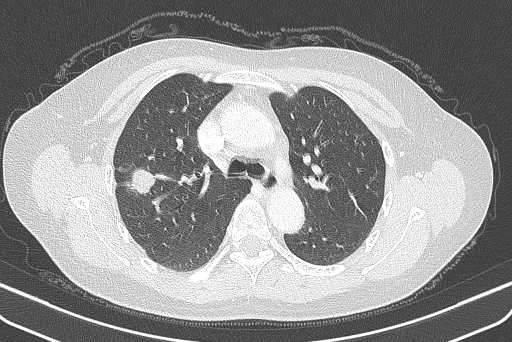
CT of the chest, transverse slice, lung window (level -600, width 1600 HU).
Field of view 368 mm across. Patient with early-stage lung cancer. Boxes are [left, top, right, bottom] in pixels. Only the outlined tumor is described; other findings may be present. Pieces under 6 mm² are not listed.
{"findings": "Solid nodule within the right lung, with aerated lung around it, about 21 x 20 mm in this plane.", "position": "[129, 169, 156, 194].", "impression": "This is the known early-stage lung cancer."}